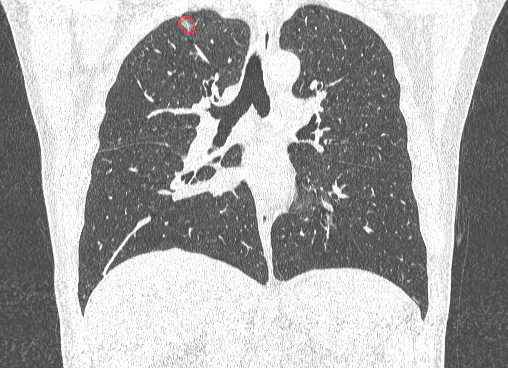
Thoracic CT, coronal reformatted image, lung window (level -700, width 1500 HU).
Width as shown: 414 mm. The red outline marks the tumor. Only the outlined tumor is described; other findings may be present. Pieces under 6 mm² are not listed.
Description: There is a nodule in the upper right lung, surrounded by aerated lung, measuring about 15 x 10 mm on this plane.
Impression: Concerning for primary lung cancer.